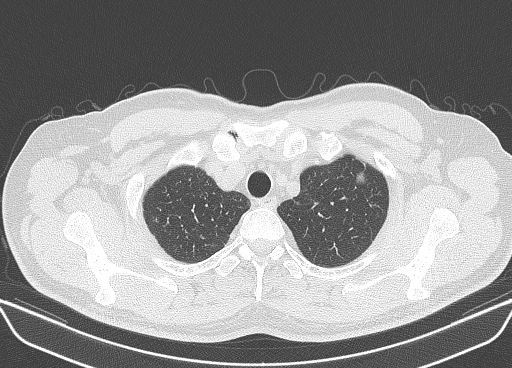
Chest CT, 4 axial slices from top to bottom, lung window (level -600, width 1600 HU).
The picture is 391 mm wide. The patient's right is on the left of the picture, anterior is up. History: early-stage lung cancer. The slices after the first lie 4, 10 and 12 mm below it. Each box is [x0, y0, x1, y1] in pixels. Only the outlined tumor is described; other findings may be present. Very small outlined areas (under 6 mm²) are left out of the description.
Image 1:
This slice shows a nodule in the upper left lung, surrounded by aerated lung, anteriorly, about 11 by 9 mm. Its bounding box is [356, 171, 365, 184].
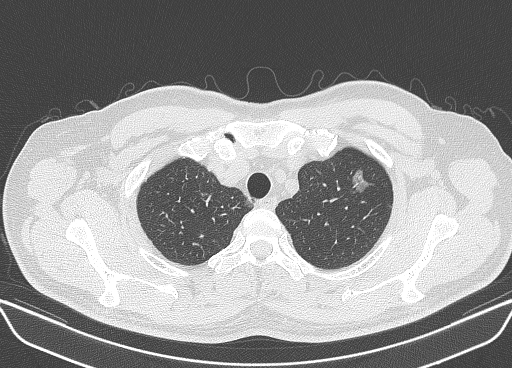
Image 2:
It measures about 20 by 14 mm on this slice. Its bounding box is [352, 169, 369, 194].
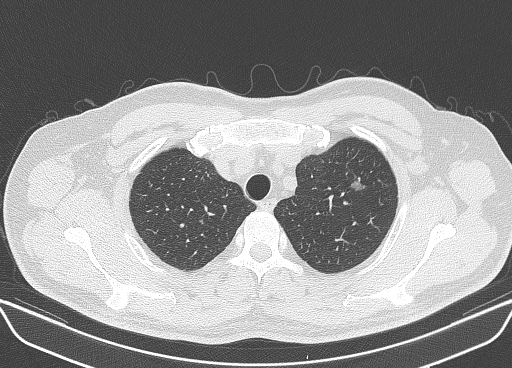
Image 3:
The nodule measures about 1.6 x 1.2 cm here. Location on the image: [351, 175, 368, 193].
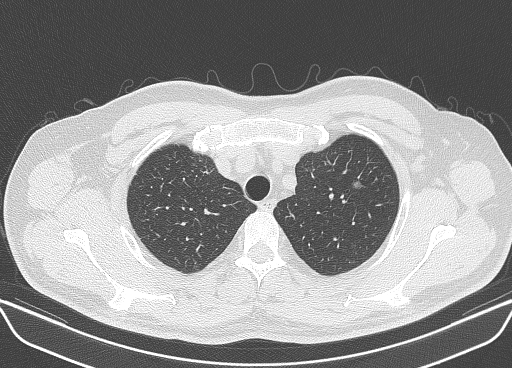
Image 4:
It measures about 11 by 8 mm on this slice. This slice lies near the lower end of the tumor. It lies within [353, 177, 363, 189].
Impression: The nodule measures 20 x 14 mm at its widest and spans 17 mm craniocaudally. This is the known early-stage lung cancer.